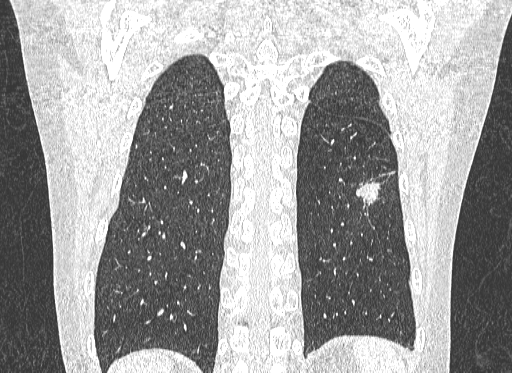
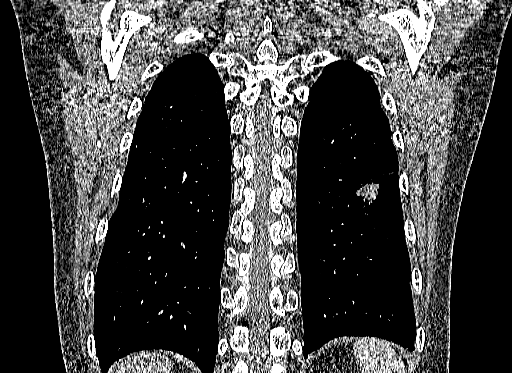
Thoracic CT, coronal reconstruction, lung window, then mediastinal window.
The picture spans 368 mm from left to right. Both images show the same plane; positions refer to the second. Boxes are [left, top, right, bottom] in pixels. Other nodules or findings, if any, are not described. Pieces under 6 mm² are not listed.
This plane shows a lesion in the mid left lung, surrounded by aerated lung, about 20 by 18 mm. It has a median attenuation of about 20 HU. Location on the image: [355, 181, 381, 205]. Primary lung cancer should be considered.